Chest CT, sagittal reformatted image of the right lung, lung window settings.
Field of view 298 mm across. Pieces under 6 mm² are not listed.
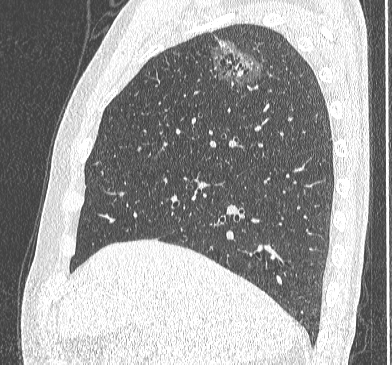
FINDINGS: A mass is seen within the upper right lung, with aerated lung around it; it measures about 43 x 35 mm here.
Impression: Concerning for primary lung cancer.